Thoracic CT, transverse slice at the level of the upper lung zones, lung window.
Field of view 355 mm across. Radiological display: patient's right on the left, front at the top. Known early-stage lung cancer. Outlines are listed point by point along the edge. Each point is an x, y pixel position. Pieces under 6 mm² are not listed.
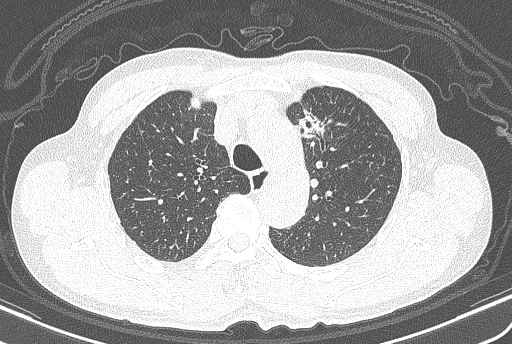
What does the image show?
There is a nodule within the upper left lung, anteriorly, measuring about 22 x 17 mm on this slice. This is the known early-stage lung cancer.
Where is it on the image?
Its edge follows 308,113 315,114 315,116 318,118 327,117 327,120 324,121 327,123 326,131 320,132 318,135 312,137 306,137 303,135 302,130 298,126 298,122 300,119 304,119 304,116 305,117.